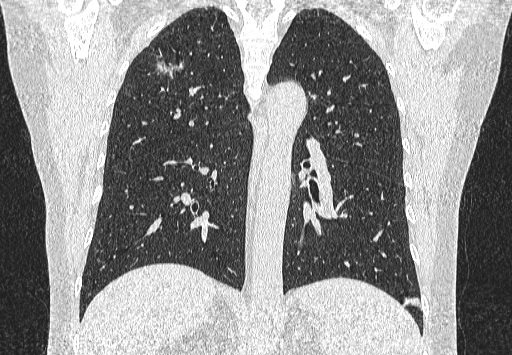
Thoracic CT, coronal reconstruction, lung window settings.
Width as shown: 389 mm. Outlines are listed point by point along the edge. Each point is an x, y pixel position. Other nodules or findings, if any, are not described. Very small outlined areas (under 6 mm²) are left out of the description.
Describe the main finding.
There is a nodule in the upper right lung, surrounded by aerated lung, measuring about 22 by 16 mm on this plane. Concerning for primary lung cancer.
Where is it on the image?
Its edge follows 161,59 163,62 165,59 170,59 173,63 183,61 184,65 177,74 174,74 172,77 165,77 162,73 158,73 157,71 157,63.